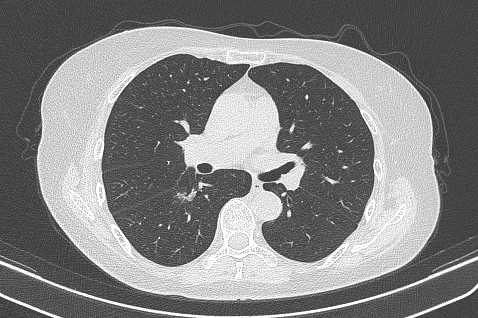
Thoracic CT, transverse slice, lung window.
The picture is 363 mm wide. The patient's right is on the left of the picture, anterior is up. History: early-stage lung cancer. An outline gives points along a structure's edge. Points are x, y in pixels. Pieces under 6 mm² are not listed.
{"findings": "Nodule within the mid right lung, about 22 by 12 mm in this plane.", "position": "199,185 203,187 201,189 202,191 200,192 197,190 196,196 194,196 188,202 181,204 178,200 177,191 178,192 183,191 182,192 183,193 188,194 191,189 195,190 198,188.", "impression": "This is the known early-stage lung cancer."}